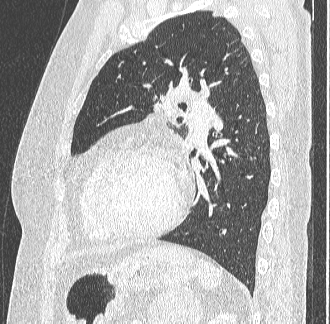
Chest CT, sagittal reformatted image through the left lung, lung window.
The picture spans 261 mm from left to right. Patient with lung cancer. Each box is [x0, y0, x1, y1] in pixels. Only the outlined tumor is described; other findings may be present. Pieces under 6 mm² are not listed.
- Findings: A lesion is seen in the left lung; it measures about 11 x 7 mm here. This plane passes near the tumor's edge.
- Position: [155, 97, 163, 109].